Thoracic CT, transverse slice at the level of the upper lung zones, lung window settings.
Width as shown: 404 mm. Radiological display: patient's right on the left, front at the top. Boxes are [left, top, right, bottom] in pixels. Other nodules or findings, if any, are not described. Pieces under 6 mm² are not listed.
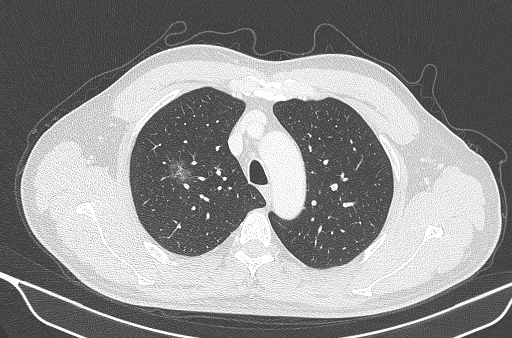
Nodule in the upper right lung, surrounded by aerated lung, about 21 by 16 mm in this plane. Its bounding box is [170, 160, 190, 183]. Concerning for primary lung cancer.